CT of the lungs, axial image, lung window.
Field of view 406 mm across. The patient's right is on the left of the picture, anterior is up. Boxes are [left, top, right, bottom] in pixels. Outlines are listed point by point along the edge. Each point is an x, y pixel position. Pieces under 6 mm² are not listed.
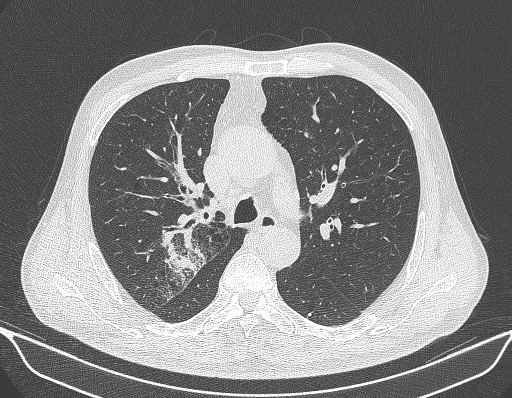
On this image: Two separate areas of tumor are outlined on this slice. The tumor lies in the right lung, surrounded by aerated lung, posteriorly. Part 1 measures about 31 by 22 mm. Part 2 measures about 7 by 4 mm. This slice lies near the lower end of the tumor. Part 1. Outline: 170,251 172,252 172,255 181,258 183,256 180,254 181,252 184,255 193,252 200,253 202,256 202,261 200,264 195,266 196,273 193,273 192,269 187,272 176,273 171,268 167,267 165,264 165,259 170,254. Part 2. Location on the image: [183, 247, 191, 251].